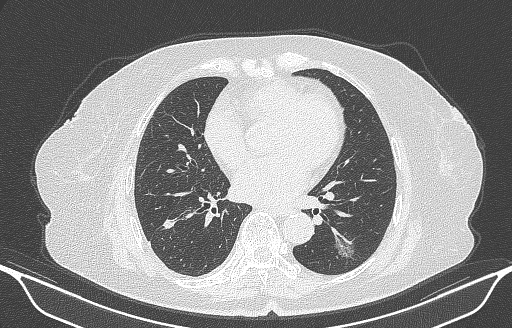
Thoracic CT, axial slice, lung window.
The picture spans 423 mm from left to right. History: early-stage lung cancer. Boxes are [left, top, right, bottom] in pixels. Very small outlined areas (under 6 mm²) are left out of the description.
There is a nodule in the left lung, surrounded by aerated lung, posteriorly, measuring about 2.5 x 2.0 cm on this slice. Its bounding box is [332, 231, 354, 258]. In keeping with the known early-stage lung cancer.